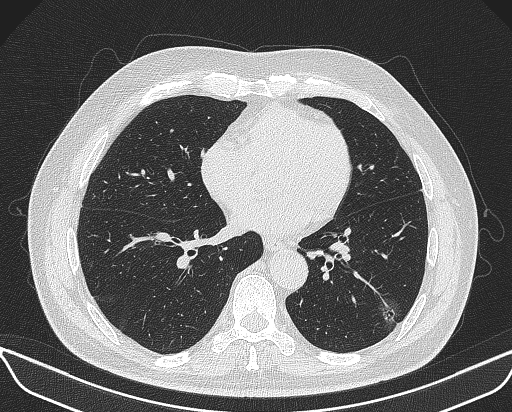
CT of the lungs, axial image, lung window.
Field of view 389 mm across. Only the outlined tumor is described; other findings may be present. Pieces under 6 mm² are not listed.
Description: Nodule in the left lung, surrounded by aerated lung, toward the back, about 19 x 17 mm in this plane.
Impression: Concerning for primary lung cancer.